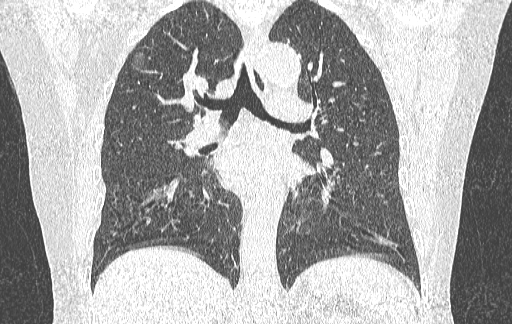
CT of the lungs, coronal reformatted image, lung window settings.
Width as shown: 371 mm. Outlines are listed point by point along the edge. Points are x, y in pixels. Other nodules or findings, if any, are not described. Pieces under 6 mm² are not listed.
On this image: There is a pure ground-glass nodule in the upper right lung, surrounded by aerated lung, measuring about 16 by 10 mm on this plane. Its edge follows 135,51 144,52 145,60 143,62 143,67 141,71 138,71 135,64 134,56.
Impression: Primary lung cancer should be considered.